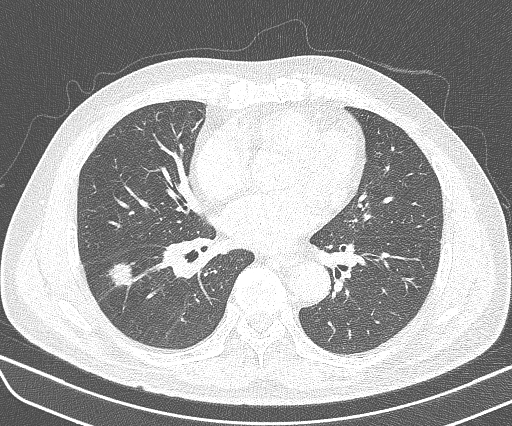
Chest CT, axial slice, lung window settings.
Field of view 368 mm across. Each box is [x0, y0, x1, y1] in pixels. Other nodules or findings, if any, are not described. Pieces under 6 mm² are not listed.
Findings: A solid nodule is seen in the right lung, surrounded by aerated lung; it measures about 1.9 x 1.7 cm here. Location on the image: [110, 263, 133, 285].
Conclusion: Concerning for primary lung cancer.